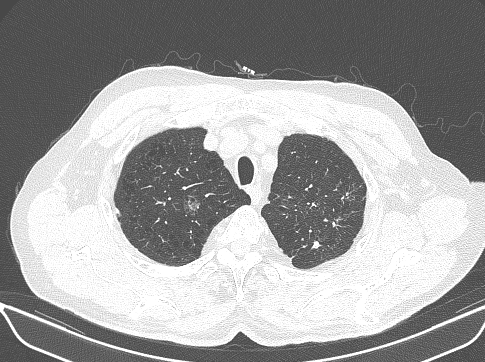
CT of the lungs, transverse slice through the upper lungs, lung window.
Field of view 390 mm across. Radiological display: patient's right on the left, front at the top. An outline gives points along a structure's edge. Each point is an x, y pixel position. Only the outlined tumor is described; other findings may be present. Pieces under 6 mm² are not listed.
There is a ground-glass nodule in the upper right lung, surrounded by aerated lung, measuring about 16 by 15 mm on this slice. Its edge follows (188, 196) (191, 198) (197, 198) (200, 201) (200, 207) (197, 213) (195, 214) (188, 213) (184, 207) (183, 203) (186, 200) (186, 197). Primary lung cancer should be considered.